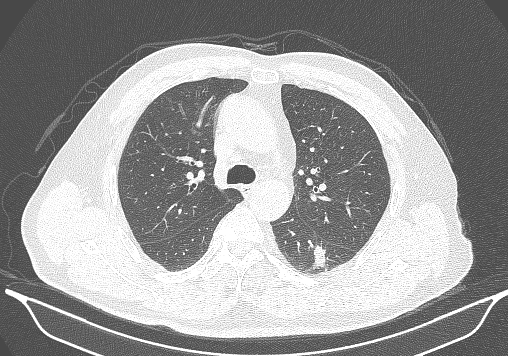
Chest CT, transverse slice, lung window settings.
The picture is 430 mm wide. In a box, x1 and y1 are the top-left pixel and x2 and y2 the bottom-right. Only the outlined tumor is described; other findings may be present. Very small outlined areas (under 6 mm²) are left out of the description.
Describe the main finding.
There is a solid nodule within the left lung, with aerated lung around it, posteriorly, measuring about 20 x 15 mm on this slice. Suspicious for primary lung cancer.
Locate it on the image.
Its bounding box is x1=312 y1=246 x2=326 y2=269.